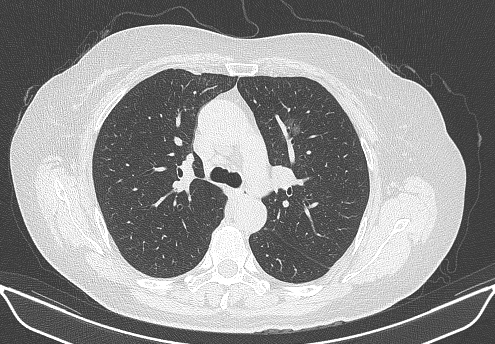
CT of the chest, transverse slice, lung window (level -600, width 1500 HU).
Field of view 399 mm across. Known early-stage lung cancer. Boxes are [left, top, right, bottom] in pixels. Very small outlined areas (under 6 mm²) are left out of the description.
Findings: The outlined tumor is cut in two separate parts on this slice. The tumor lies in the left lung, anteriorly. Part 1 measures about 1.7 x 1.3 cm. Part 2 measures about 7 by 4 mm. Part 1. It lies within [284, 117, 302, 137]. Part 2. Location on the image: [281, 134, 285, 142].
Summary: This is the known early-stage lung cancer.